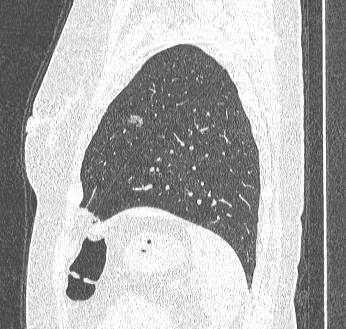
Thoracic CT, sagittal reformat through the left lung, lung window settings.
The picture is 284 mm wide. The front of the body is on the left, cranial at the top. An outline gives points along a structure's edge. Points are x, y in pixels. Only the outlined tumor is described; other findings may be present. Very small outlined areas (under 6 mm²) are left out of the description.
Description: A nodule is seen within the mid left lung, with aerated lung around it, anteriorly; it measures about 1.3 x 1.1 cm here. Its outline runs through 133,113 135,115 138,115 140,118 142,118 142,120 136,123 135,125 128,122 128,119 130,118 130,116.
Summary: Suspicious for primary lung cancer.